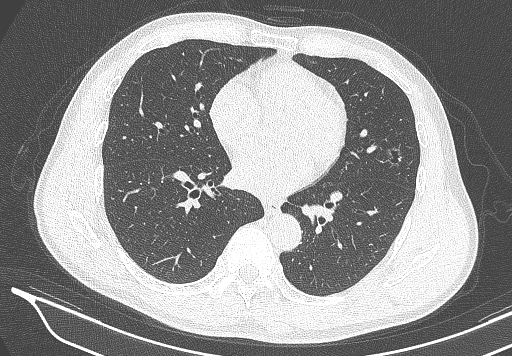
Thoracic CT, 5 axial slices from top to bottom, lung window settings.
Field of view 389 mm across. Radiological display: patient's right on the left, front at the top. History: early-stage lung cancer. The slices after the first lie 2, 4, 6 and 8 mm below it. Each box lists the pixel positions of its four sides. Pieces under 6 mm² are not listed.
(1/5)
There is a nodule within the left lung, with aerated lung around it, measuring about 15 by 13 mm on this slice.
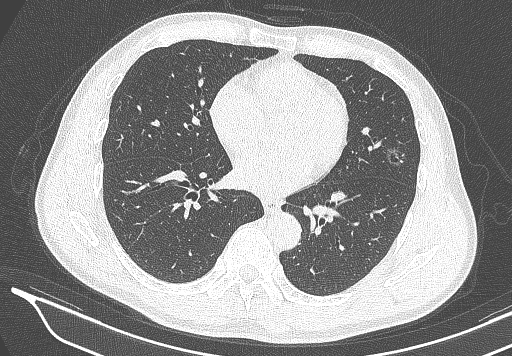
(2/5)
At this level it is about 1.7 x 1.4 cm.
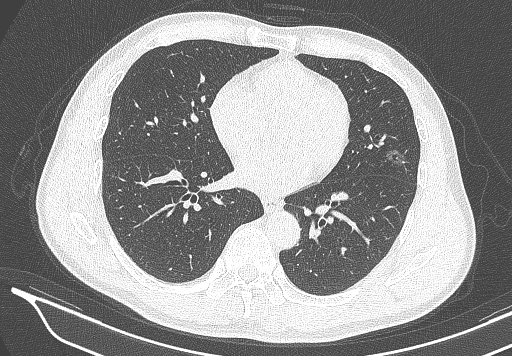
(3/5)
There is a nodule in the lower left lung, surrounded by aerated lung, measuring about 15 by 13 mm on this slice.
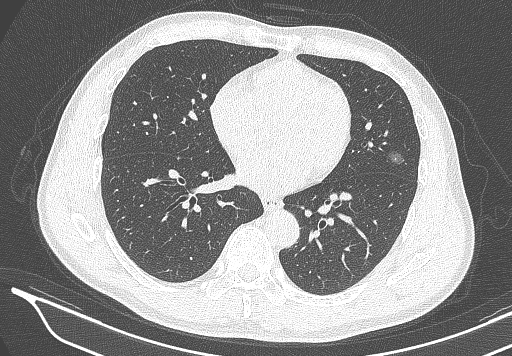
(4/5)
At this level it is about 1.4 x 1.0 cm. Its bounding box is left=387, top=151, right=403, bottom=164.
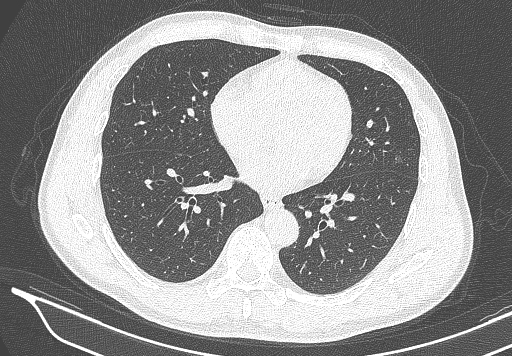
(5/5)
The nodule measures about 10 by 9 mm here. Its bounding box is left=390, top=152, right=401, bottom=162.
IMPRESSION: The nodule measures 1.7 x 1.4 cm at its widest and spans 12 mm craniocaudally. In keeping with the known early-stage lung cancer.